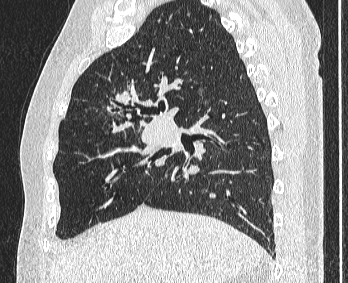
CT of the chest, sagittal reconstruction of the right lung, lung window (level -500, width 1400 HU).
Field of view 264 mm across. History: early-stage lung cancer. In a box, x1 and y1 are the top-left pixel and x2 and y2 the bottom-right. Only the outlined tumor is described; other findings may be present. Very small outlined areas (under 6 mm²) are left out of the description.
On this image: A nodule is seen in the mid right lung, surrounded by aerated lung, anteriorly; it measures about 29 by 20 mm here. It lies within x1=106 y1=91 x2=135 y2=119.
Conclusion: This is the known early-stage lung cancer.